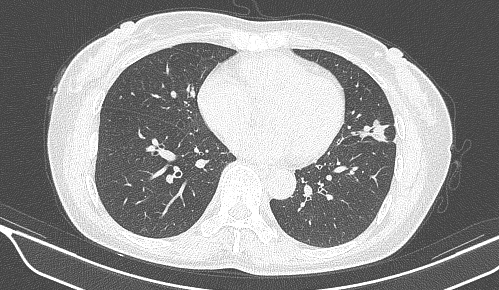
Thoracic CT, axial slice at the level of the lower lung zones, lung window.
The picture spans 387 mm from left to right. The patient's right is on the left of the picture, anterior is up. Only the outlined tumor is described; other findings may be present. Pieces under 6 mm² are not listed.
- Findings: This slice shows a nodule within the lower left lung, with aerated lung around it, about 22 x 16 mm.
- Impression: Primary lung cancer should be considered.